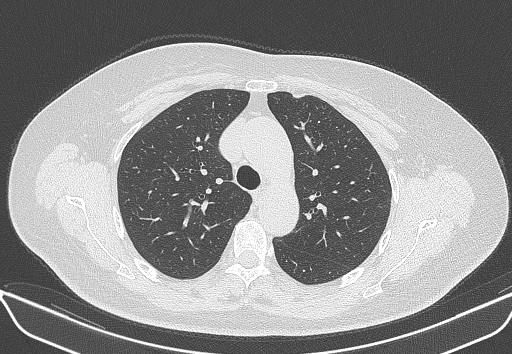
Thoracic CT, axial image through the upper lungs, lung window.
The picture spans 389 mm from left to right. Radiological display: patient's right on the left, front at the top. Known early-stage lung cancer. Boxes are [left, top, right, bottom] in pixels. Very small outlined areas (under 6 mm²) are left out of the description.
Findings: There is a nodule within the upper left lung, measuring about 9 x 6 mm on this slice. This slice lies near the upper end of the tumor. It lies within [378, 204, 387, 211].